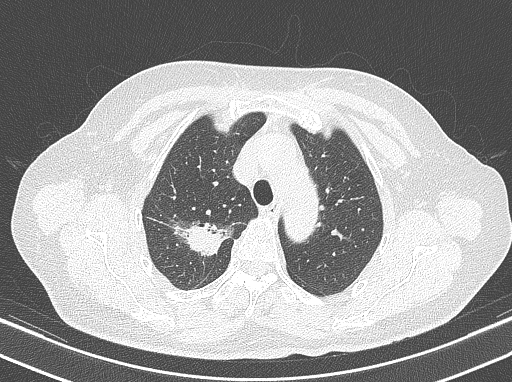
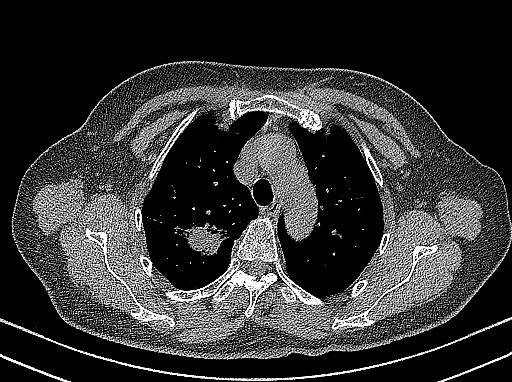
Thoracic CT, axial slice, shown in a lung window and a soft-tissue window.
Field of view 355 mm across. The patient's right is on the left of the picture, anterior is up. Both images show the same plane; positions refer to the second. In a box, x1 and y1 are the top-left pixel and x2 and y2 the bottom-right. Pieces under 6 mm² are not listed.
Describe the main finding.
This slice shows a solid mass in the upper right lung, about 45 x 30 mm. Suspicious for primary lung cancer.
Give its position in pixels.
Its bounding box is x1=171 y1=220 x2=234 y2=259.